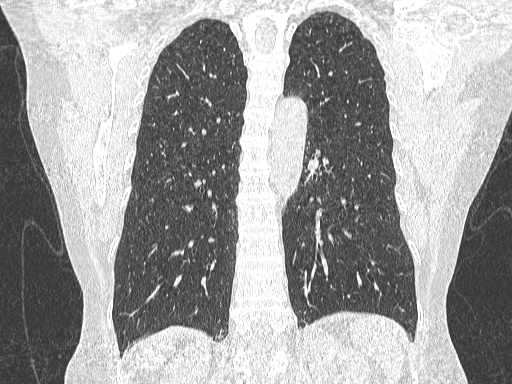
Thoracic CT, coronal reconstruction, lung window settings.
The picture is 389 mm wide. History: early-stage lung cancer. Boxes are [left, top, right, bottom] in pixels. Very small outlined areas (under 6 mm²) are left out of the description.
{"findings": "There is a nodule in the mid right lung, surrounded by aerated lung, measuring about 7 by 6 mm on this plane. This plane passes near the tumor's edge.", "position": "[175, 154, 181, 162]."}